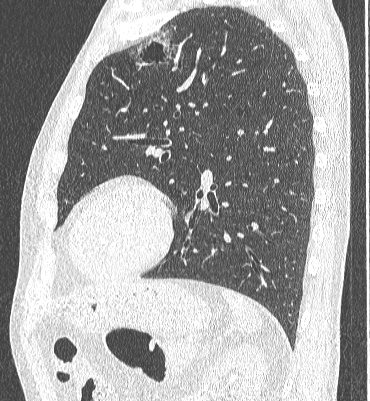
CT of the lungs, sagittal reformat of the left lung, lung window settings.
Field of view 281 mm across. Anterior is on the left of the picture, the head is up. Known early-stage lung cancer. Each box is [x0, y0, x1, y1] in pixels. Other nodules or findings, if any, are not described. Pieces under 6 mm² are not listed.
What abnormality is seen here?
This plane shows a mass in the upper left lung, toward the front, about 43 x 33 mm. In keeping with the known early-stage lung cancer.
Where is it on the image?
Position: [130, 26, 174, 71].